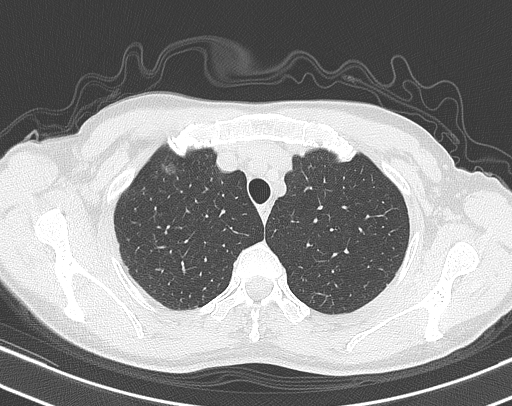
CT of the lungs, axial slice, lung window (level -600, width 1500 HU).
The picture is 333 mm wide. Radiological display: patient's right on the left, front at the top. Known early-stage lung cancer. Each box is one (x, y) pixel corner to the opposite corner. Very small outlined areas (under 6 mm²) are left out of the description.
On this image: A nodule is seen in the upper right lung, surrounded by aerated lung, toward the front; it measures about 12 x 12 mm here. The tumor is larger on the slices below. It lies within (159, 160) to (175, 176).